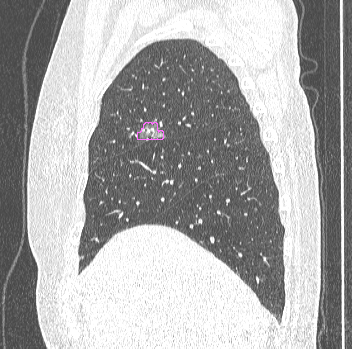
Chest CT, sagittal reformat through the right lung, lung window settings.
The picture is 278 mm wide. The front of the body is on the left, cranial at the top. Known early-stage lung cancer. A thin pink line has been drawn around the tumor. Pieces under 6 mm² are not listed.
A nodule is seen in the mid right lung, surrounded by aerated lung; it measures about 20 by 15 mm here. This is the known early-stage lung cancer.